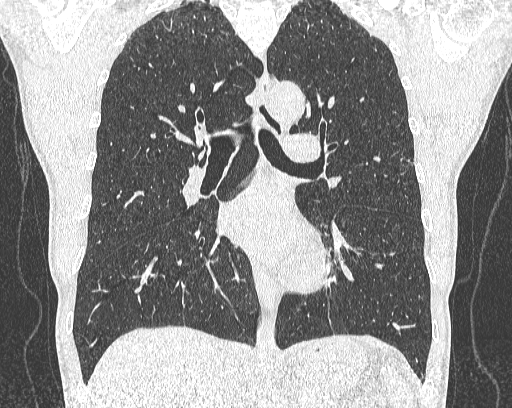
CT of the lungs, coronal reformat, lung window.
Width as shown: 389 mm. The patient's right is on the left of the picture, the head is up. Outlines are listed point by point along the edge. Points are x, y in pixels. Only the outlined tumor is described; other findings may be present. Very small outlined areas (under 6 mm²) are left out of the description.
A nodule is seen within the mid left lung; it measures about 14 x 13 mm here. Its edge follows 403,153 412,154 414,161 413,166 407,165 399,166 399,159. Suspicious for primary lung cancer.